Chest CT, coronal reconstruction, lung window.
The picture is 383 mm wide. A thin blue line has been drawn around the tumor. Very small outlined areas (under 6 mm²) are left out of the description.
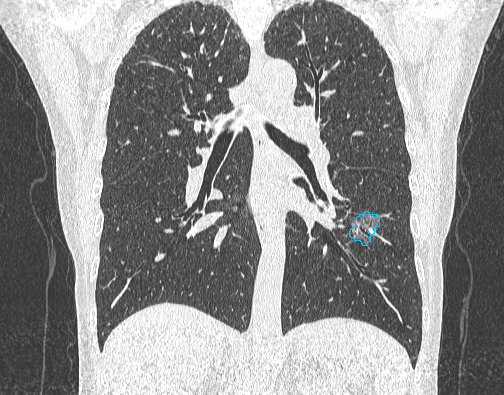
A nodule is seen within the left lung, with aerated lung around it; it measures about 2.6 x 2.1 cm here. Concerning for primary lung cancer.